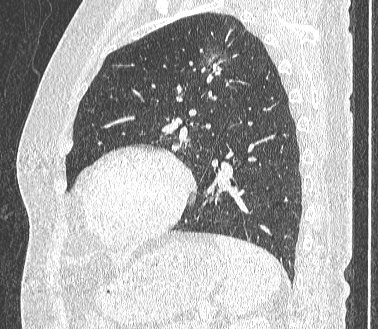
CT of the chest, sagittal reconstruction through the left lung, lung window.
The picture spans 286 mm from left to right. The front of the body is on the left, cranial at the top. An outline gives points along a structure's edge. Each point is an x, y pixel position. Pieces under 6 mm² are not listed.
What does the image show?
A lesion is seen within the upper left lung, with aerated lung around it; it measures about 2.7 x 2.5 cm here. Concerning for primary lung cancer.
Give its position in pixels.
Outline: (214, 40) (222, 41) (223, 47) (225, 49) (235, 50) (235, 53) (232, 56) (232, 60) (230, 63) (224, 65) (224, 69) (220, 73) (215, 72) (212, 68) (210, 70) (206, 69) (204, 66) (204, 61) (202, 56) (206, 46) (210, 45) (211, 42).